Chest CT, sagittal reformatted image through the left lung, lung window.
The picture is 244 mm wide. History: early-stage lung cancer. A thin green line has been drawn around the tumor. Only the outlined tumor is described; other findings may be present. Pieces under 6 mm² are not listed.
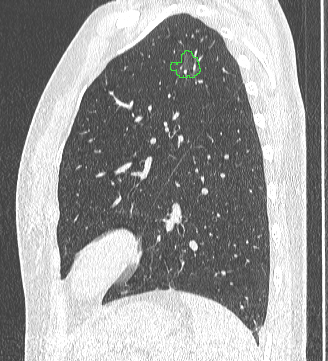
On this image: A nodule is seen in the upper left lung, surrounded by aerated lung; it measures about 2.2 x 2.0 cm here.
Conclusion: This is the known early-stage lung cancer.